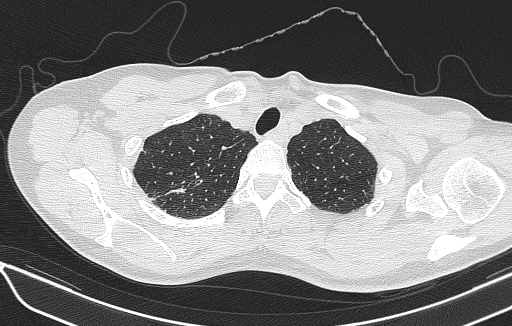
Chest CT, axial slice, lung window (level -500, width 1400 HU).
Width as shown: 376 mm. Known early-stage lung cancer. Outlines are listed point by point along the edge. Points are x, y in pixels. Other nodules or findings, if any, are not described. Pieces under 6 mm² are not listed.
{"findings": "There is a nodule within the upper right lung, measuring about 8 x 7 mm on this slice. This slice lies near the upper end of the tumor.", "position": "Its outline runs through 145,146 147,147 150,146 152,148 151,152 146,155 143,153 144,151 143,148."}